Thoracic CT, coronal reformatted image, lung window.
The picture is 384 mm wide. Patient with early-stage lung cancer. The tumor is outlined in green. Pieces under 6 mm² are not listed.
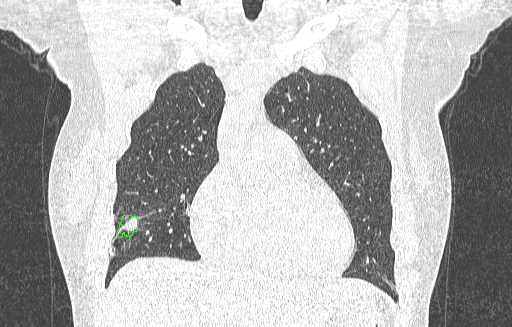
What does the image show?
There is a solid nodule within the lower right lung, with aerated lung around it, measuring about 19 x 14 mm on this plane. This is the known early-stage lung cancer.